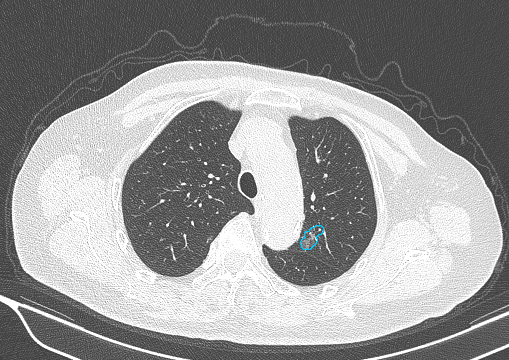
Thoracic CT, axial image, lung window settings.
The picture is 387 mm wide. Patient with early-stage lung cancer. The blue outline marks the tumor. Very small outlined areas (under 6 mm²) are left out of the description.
On this image: Nodule within the upper left lung, with aerated lung around it, toward the back, about 21 by 11 mm in this plane.
IMPRESSION: In keeping with the known early-stage lung cancer.